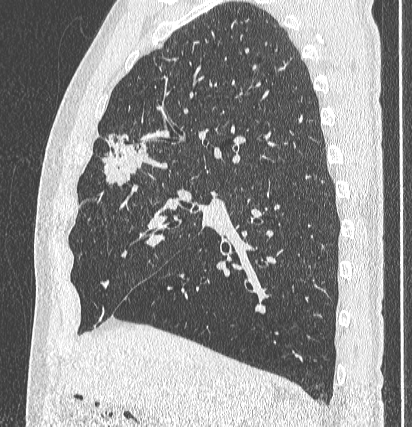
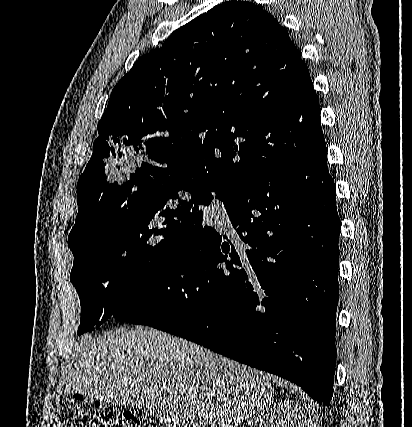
CT of the lungs, sagittal reformatted image through the right lung, shown in a lung window and a soft-tissue window.
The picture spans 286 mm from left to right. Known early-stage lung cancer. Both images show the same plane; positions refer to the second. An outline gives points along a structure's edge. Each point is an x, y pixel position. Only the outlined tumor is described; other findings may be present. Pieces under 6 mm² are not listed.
On this image: Solid mass in the mid right lung, surrounded by aerated lung, anteriorly, about 41 by 33 mm in this plane. Its outline runs through (110, 134) (114, 136) (127, 134) (131, 138) (141, 138) (149, 149) (148, 161) (141, 162) (136, 174) (128, 180) (127, 185) (123, 188) (119, 186) (111, 188) (103, 171) (102, 157) (110, 147) (106, 143).
Conclusion: In keeping with the known early-stage lung cancer.